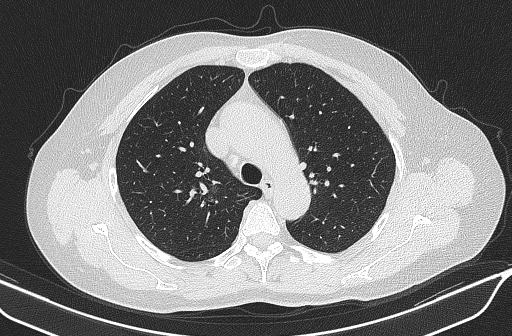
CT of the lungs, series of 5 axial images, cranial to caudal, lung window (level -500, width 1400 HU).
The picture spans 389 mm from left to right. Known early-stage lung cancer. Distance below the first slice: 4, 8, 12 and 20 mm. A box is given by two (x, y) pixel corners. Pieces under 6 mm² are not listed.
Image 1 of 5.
A nodule is seen in the upper right lung; it measures about 12 x 9 mm here. The tumor is larger on the slices below. Location on the image: (208, 189)-(219, 204).
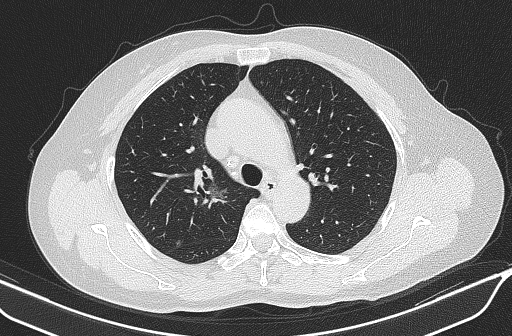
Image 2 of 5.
Nodule within the upper right lung, about 1.9 x 1.7 cm in this plane.
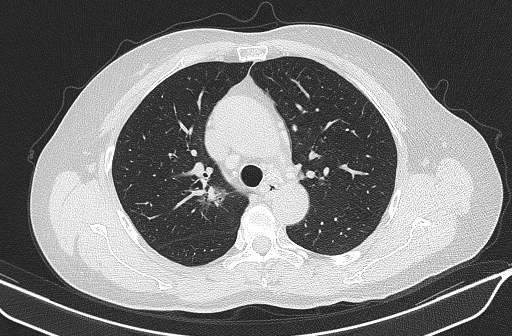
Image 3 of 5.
There is a nodule within the right lung, measuring about 24 by 19 mm on this slice.
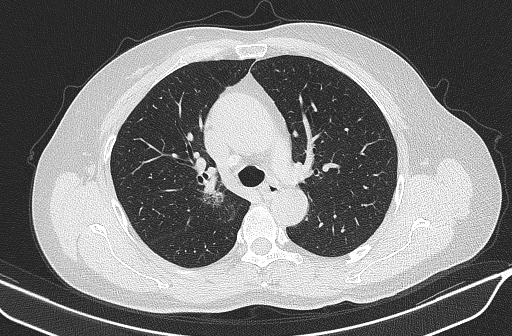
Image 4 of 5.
It measures about 19 x 16 mm on this slice.
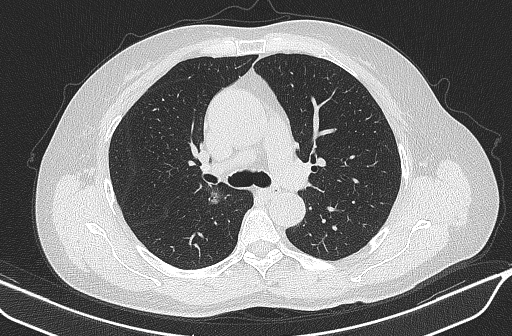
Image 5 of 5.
Nodule within the right lung, about 15 by 12 mm in this plane.
Conclusion: Nodule measuring 24 by 19 mm on its widest slice and 28 mm from top to bottom, volume about 4.3 mL. In keeping with the known early-stage lung cancer.